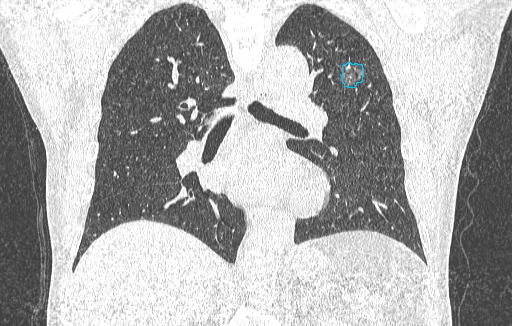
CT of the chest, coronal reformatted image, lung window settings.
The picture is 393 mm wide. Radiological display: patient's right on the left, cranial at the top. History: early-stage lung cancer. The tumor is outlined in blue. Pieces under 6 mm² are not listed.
{"findings": "Nodule in the upper left lung, surrounded by aerated lung, about 2.0 x 1.8 cm in this plane.", "impression": "This is the known early-stage lung cancer."}